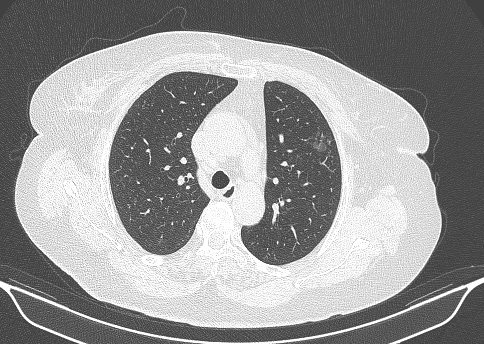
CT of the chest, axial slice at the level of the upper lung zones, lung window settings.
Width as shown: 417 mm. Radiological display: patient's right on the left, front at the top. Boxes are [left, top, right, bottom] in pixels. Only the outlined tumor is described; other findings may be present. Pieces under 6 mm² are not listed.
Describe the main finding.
There is a nodule in the upper left lung, surrounded by aerated lung, measuring about 19 x 16 mm on this slice. Primary lung cancer should be considered.
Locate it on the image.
Location on the image: [312, 130, 330, 151].